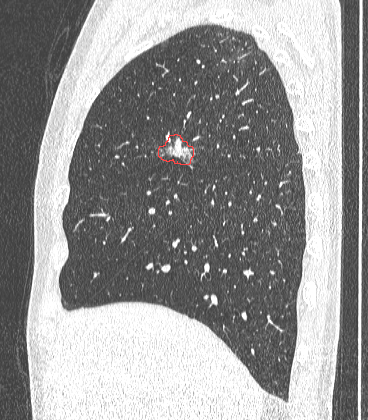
Thoracic CT, sagittal reformat of the right lung, lung window (level -650, width 1500 HU).
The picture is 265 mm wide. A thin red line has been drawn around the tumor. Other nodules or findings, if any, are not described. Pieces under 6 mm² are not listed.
Findings: This plane shows a nodule within the mid right lung, with aerated lung around it, about 25 by 20 mm.
IMPRESSION: Primary lung cancer should be considered.